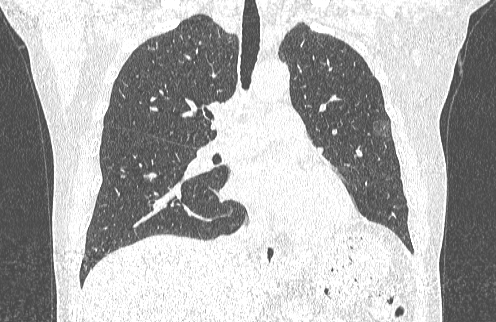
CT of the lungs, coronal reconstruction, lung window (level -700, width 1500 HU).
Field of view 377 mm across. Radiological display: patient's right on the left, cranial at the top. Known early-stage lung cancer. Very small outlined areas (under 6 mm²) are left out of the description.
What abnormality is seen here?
This plane shows a nodule within the mid left lung, about 16 by 13 mm. In keeping with the known early-stage lung cancer.